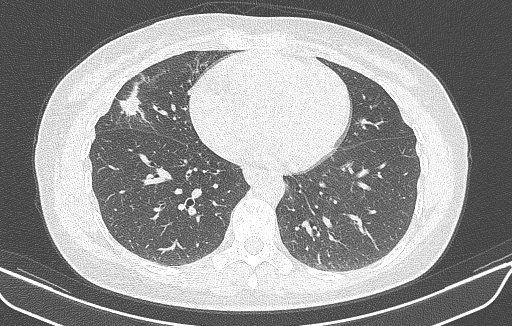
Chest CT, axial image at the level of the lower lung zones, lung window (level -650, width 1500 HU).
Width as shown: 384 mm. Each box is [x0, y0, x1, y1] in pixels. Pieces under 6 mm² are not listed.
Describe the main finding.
This slice shows a solid nodule within the lower right lung, with aerated lung around it, anteriorly, about 20 by 18 mm. Suspicious for primary lung cancer.
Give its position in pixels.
It lies within [119, 90, 142, 115].